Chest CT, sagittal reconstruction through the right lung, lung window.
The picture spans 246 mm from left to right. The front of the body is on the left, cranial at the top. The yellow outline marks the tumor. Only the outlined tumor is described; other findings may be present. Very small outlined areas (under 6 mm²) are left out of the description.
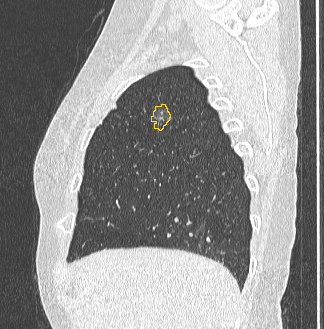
Nodule in the mid right lung, surrounded by aerated lung, about 19 x 13 mm in this plane. Concerning for primary lung cancer.